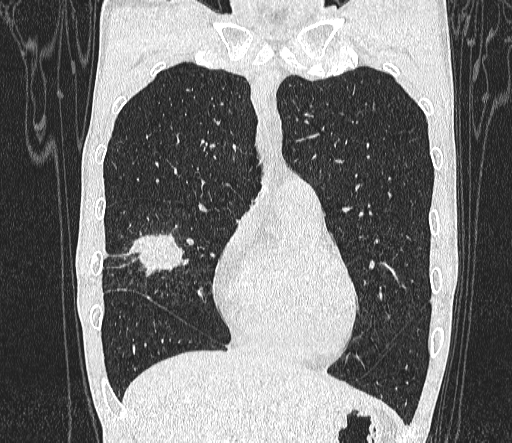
Chest CT, coronal reformatted image, lung window (level -500, width 1400 HU).
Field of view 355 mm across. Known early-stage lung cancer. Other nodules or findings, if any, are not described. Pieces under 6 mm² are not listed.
Description: Solid mass in the right lung, surrounded by aerated lung, about 3.8 x 3.1 cm in this plane.
Conclusion: In keeping with the known early-stage lung cancer.